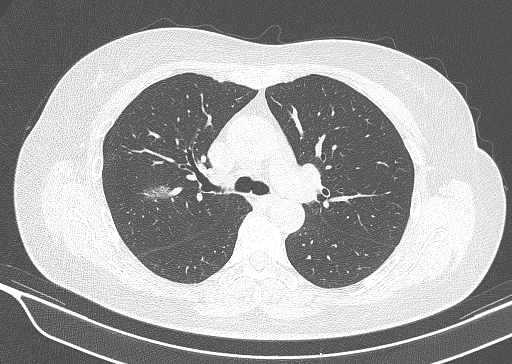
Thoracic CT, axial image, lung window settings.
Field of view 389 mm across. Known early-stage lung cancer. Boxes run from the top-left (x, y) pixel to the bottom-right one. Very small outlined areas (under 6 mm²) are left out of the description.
On this image: Nodule within the right lung, with aerated lung around it, about 20 by 16 mm in this plane. Position: (144, 185) to (169, 203).
Conclusion: In keeping with the known early-stage lung cancer.